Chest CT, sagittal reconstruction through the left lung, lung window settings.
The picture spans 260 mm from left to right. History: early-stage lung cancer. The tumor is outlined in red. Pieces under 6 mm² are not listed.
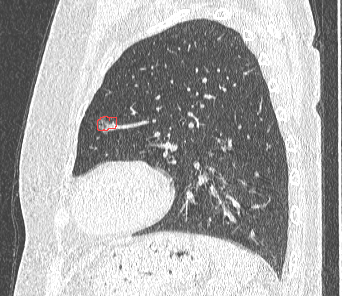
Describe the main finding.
A nodule is seen within the mid left lung, with aerated lung around it, anteriorly; it measures about 16 by 12 mm here. This is the known early-stage lung cancer.